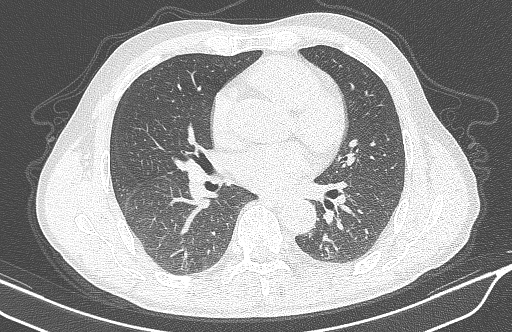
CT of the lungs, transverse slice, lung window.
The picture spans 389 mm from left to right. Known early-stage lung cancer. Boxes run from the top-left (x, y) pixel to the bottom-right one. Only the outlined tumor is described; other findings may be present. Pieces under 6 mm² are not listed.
On this image: Nodule in the left lung, surrounded by aerated lung, about 11 x 7 mm in this plane. This slice lies near the upper end of the tumor. Its bounding box is (377, 195) to (386, 208).